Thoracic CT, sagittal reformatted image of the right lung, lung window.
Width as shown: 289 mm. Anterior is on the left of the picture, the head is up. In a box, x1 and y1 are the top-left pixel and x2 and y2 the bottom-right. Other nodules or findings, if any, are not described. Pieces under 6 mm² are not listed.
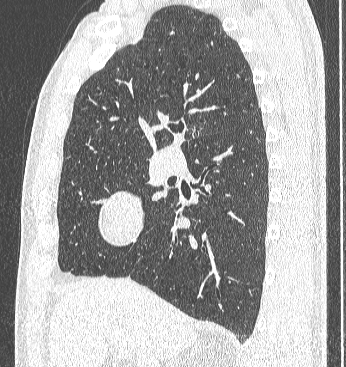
Nodule in the mid right lung, surrounded by aerated lung, about 6 x 5 mm in this plane. Only the margin of the tumor lies in this plane. Its bounding box is x1=192 y1=127 x2=198 y2=132.